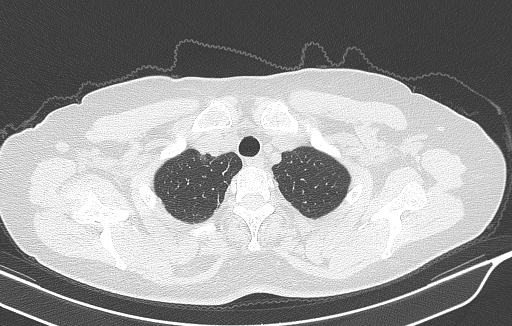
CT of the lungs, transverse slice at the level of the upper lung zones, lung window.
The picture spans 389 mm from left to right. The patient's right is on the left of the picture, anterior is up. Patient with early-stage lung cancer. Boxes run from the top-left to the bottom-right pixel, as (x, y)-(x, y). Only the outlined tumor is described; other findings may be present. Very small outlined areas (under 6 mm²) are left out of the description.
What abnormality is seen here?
This slice shows a nodule within the upper right lung, about 7 x 6 mm. The tumor is larger on the slices below.
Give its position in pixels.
It lies within (200, 157)-(206, 162).